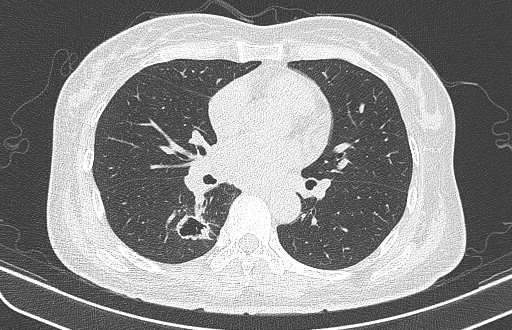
Thoracic CT, axial image at the level of the middle lung zones, lung window settings.
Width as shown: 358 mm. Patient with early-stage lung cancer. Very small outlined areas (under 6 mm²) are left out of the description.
This slice shows a nodule within the mid right lung, toward the back, about 2.7 x 2.0 cm. This is the known early-stage lung cancer.